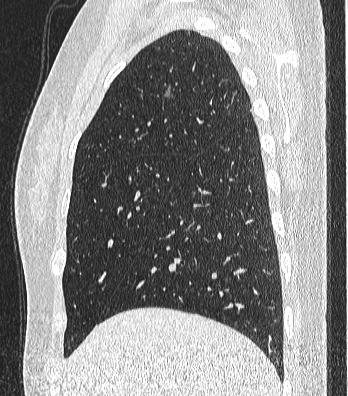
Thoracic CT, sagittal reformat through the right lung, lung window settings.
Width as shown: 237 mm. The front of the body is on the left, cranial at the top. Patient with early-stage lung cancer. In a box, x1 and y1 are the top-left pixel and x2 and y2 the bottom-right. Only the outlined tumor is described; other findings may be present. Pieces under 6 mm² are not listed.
Findings: A nodule is seen in the upper right lung, surrounded by aerated lung; it measures about 12 x 7 mm here. Location on the image: x1=164 y1=82 x2=172 y2=97.
IMPRESSION: In keeping with the known early-stage lung cancer.